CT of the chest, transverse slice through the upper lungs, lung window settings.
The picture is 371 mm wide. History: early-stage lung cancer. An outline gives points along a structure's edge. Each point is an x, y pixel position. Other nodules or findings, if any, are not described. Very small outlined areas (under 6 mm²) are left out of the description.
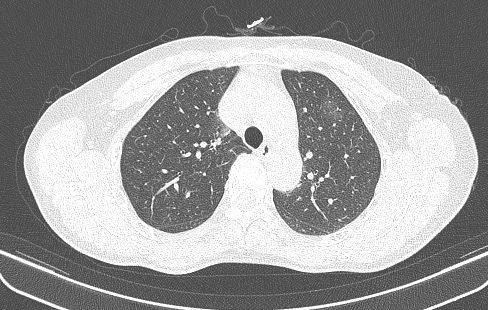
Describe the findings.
Nodule within the upper right lung, about 7 x 4 mm in this plane. This slice lies near the lower end of the tumor.
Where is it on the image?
Its outline runs through (220, 132) (228, 133) (225, 136) (222, 136).